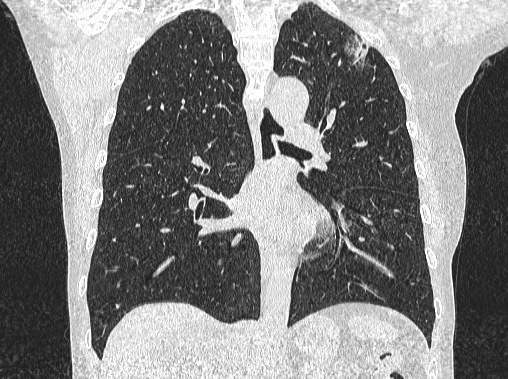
Thoracic CT, coronal reformat, lung window (level -500, width 1400 HU).
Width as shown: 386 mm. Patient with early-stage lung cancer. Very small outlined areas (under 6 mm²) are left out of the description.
Description: There is a nodule in the upper left lung, measuring about 31 by 26 mm on this plane.
IMPRESSION: This is the known early-stage lung cancer.